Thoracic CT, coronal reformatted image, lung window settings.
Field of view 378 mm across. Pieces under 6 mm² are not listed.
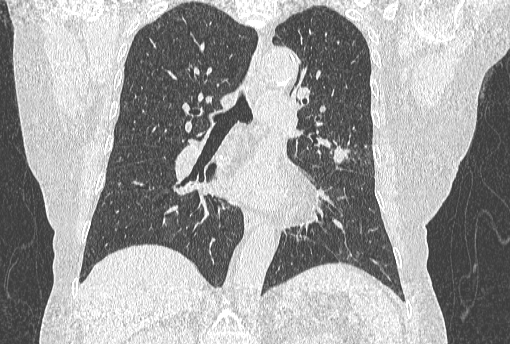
Description: Solid nodule in the mid left lung, surrounded by aerated lung, about 23 by 15 mm in this plane.
Conclusion: Concerning for primary lung cancer.